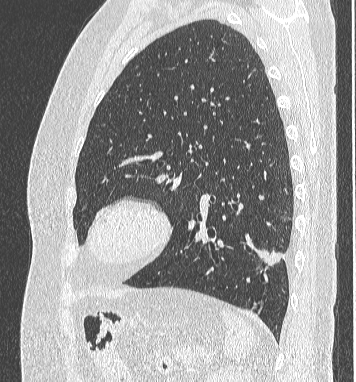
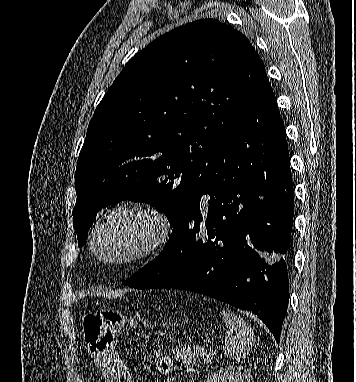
CT of the lungs, sagittal reformatted image of the left lung, lung window, then mediastinal window.
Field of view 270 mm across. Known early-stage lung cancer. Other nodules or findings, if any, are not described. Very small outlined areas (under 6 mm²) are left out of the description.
{"findings": "There is a solid nodule within the lower left lung, with aerated lung around it, posteriorly, measuring about 2.1 x 1.8 cm on this plane.", "impression": "This is the known early-stage lung cancer."}